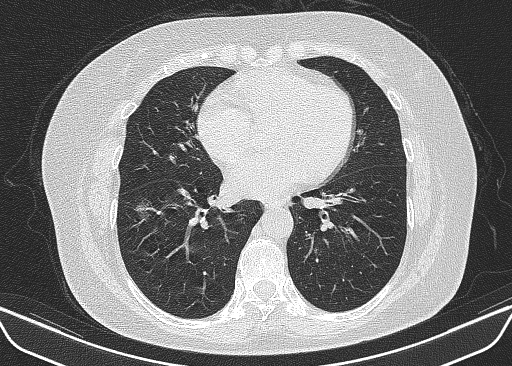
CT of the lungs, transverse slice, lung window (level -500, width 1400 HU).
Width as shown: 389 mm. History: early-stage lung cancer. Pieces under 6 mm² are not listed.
Description: A nodule is seen within the right lung, with aerated lung around it; it measures about 1.7 x 1.7 cm here.
Summary: This is the known early-stage lung cancer.